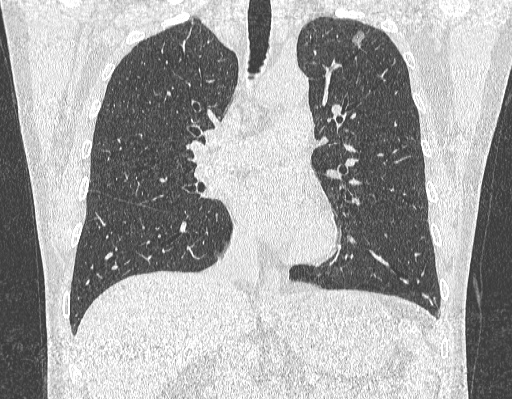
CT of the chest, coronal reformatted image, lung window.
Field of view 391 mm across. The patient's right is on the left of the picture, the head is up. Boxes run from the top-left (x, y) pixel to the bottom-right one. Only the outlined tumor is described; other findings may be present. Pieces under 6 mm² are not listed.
Findings: There is a nodule within the upper left lung, with aerated lung around it, measuring about 17 by 11 mm on this plane. Location on the image: (352, 31) to (366, 51).
IMPRESSION: Suspicious for primary lung cancer.